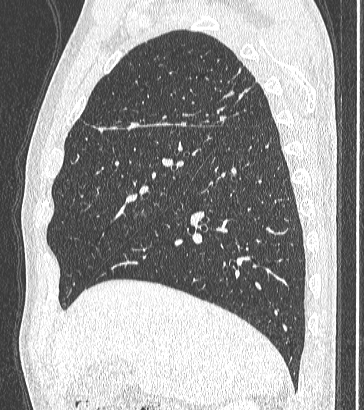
CT of the lungs, sagittal reformat through the right lung, lung window (level -600, width 1500 HU).
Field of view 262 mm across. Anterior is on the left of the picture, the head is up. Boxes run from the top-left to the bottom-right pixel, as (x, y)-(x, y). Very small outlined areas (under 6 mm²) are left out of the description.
- Findings: A nodule is seen in the right lung, surrounded by aerated lung; it measures about 8 x 6 mm here. Only the margin of the tumor lies in this plane.
- Position: (136, 211)-(142, 220).